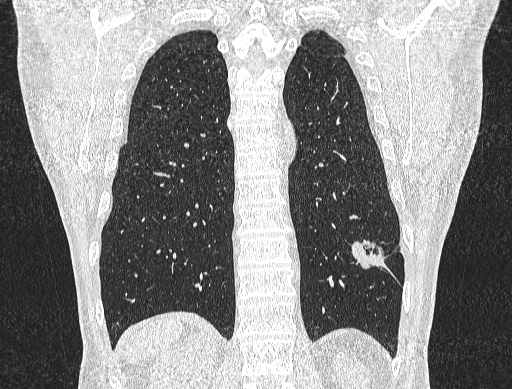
CT of the lungs, coronal reformat, lung window (level -500, width 1400 HU).
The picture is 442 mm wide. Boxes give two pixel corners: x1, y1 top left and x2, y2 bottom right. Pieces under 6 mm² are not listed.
Mass within the lower left lung, with aerated lung around it, about 3.7 x 2.8 cm in this plane. Position: x1=351 y1=236 x2=387 y2=270. Concerning for primary lung cancer.